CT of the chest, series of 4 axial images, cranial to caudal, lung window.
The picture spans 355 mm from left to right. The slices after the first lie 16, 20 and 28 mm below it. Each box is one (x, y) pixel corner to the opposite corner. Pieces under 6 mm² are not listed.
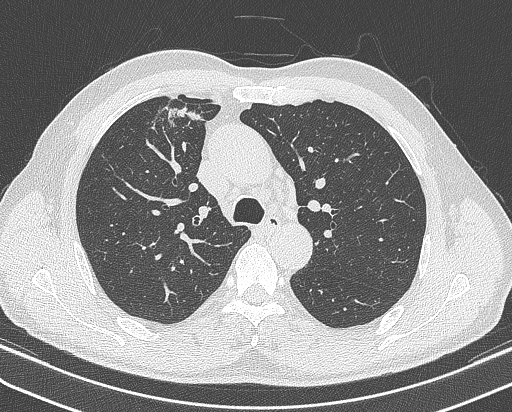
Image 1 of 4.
The outlined tumor is cut in four separate parts on this slice. The tumor lies in the right lung, surrounded by aerated lung, anteriorly. Part 1 measures about 9 x 7 mm. Part 2 measures about 13 by 6 mm. Part 3 measures about 7 x 5 mm. Part 4 measures about 6 by 3 mm. The tumor is larger on the slices below. Part 1. Its bounding box is (189, 113) to (200, 121). Part 2. Location on the image: (163, 110) to (174, 126). Part 3. Position: (170, 120) to (176, 128). Part 4. Location on the image: (176, 114) to (183, 118).
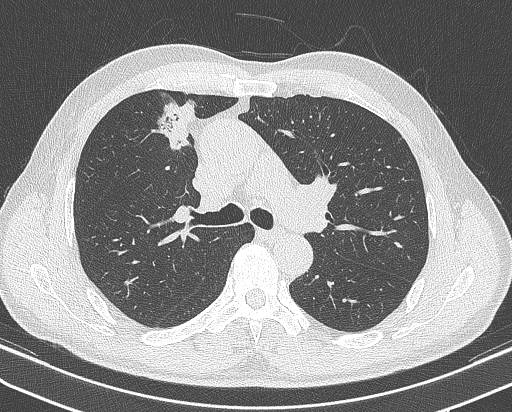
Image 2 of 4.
This slice shows a solid mass in the mid right lung, surrounded by aerated lung, toward the front, about 37 by 31 mm. Its bounding box is (155, 101) to (202, 151).
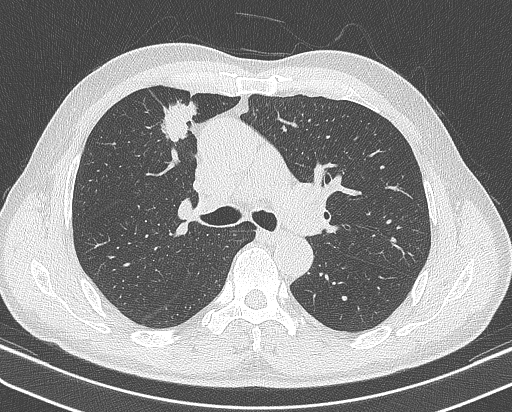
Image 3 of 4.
At this level it is about 32 x 26 mm. Its bounding box is (160, 98) to (198, 141).
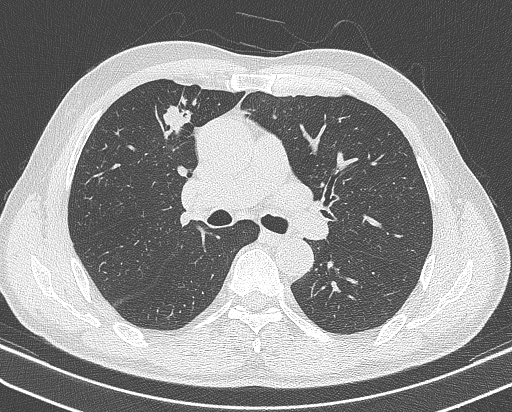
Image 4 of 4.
At this level it is about 31 by 19 mm. It lies within (163, 98) to (195, 136).
Summary: Solid mass measuring 37 by 31 mm on its widest slice and 42 mm from top to bottom, volume about 17 mL. Primary lung cancer should be considered.